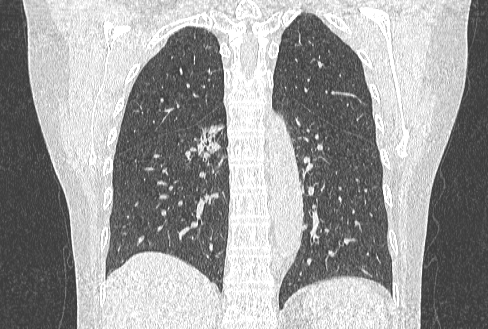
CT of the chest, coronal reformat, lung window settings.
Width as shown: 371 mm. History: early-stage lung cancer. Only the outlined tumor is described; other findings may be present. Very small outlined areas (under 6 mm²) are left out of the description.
On this image: There is a solid lesion in the mid right lung, measuring about 24 x 23 mm on this plane.
IMPRESSION: In keeping with the known early-stage lung cancer.